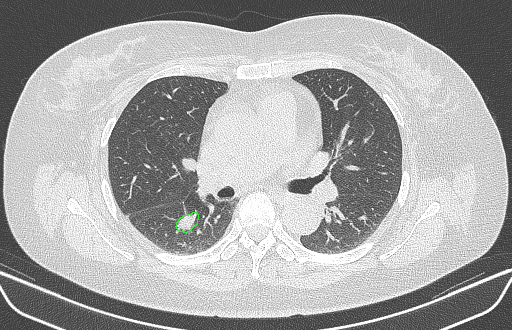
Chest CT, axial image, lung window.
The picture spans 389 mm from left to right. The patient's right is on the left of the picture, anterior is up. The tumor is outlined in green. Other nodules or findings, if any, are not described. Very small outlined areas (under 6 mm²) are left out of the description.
On this image: There is a solid nodule in the mid right lung, surrounded by aerated lung, toward the back, measuring about 1.9 x 1.1 cm on this slice.
Summary: Primary lung cancer should be considered.